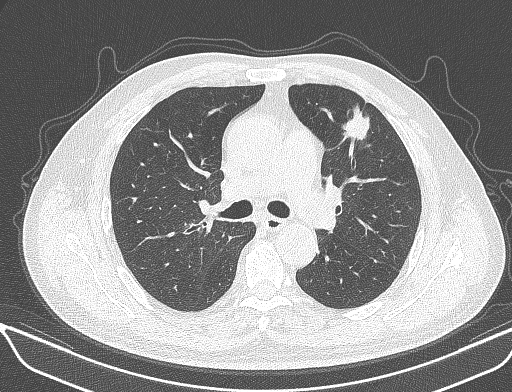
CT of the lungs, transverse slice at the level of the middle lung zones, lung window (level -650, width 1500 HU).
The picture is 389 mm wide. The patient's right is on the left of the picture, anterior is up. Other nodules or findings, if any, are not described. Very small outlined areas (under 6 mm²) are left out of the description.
Solid nodule in the mid left lung, surrounded by aerated lung, anteriorly, about 22 x 20 mm in this plane. Primary lung cancer should be considered.